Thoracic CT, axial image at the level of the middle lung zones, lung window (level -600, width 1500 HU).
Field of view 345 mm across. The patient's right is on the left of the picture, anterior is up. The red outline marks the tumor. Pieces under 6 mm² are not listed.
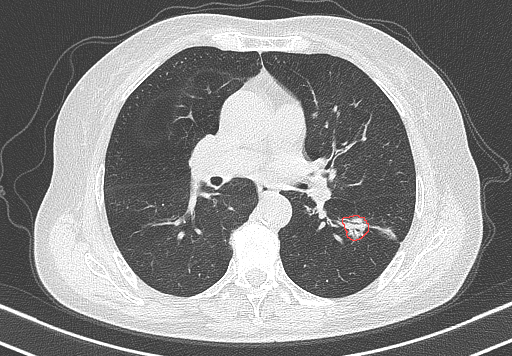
This slice shows a solid nodule within the mid left lung, with aerated lung around it, toward the back, about 18 x 16 mm. Primary lung cancer should be considered.